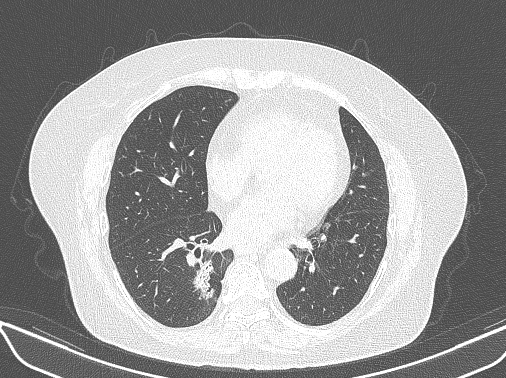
Thoracic CT, axial image, lung window settings.
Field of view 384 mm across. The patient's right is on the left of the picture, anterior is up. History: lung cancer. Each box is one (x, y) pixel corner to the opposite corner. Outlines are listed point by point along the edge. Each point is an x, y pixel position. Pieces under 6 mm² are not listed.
Two separate areas of tumor are outlined on this slice. The tumor lies in the right lung, posteriorly. Part 1 measures about 31 x 19 mm. Part 2 measures about 5 x 2 mm. Part 1. Its outline runs through 208,260 211,261 213,266 214,273 209,279 213,282 212,287 214,290 214,293 212,297 199,298 197,296 198,293 196,287 193,284 194,282 193,278 199,269 199,265 203,264. Part 2. Position: (189, 264) to (194, 266). In keeping with the known lung cancer.